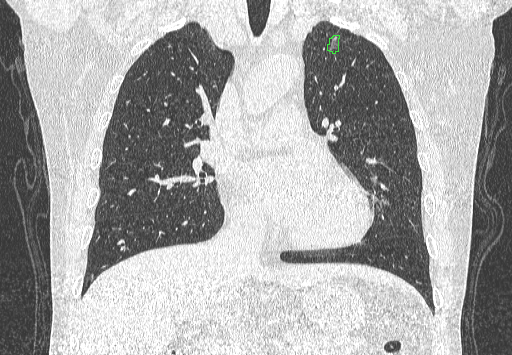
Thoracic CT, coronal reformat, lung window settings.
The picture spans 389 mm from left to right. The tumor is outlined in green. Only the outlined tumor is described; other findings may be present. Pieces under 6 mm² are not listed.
Findings: A nodule is seen within the upper left lung, with aerated lung around it; it measures about 14 x 8 mm here. Only the margin of the tumor lies in this plane.